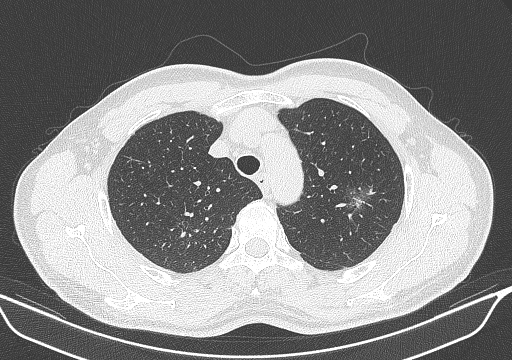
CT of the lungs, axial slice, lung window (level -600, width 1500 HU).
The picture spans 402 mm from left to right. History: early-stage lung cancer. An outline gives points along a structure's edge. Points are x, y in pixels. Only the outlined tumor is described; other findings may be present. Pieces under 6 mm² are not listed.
A lesion is seen in the upper left lung, surrounded by aerated lung; it measures about 2.3 x 2.2 cm here. Outline: 350,188 354,189 355,188 370,188 368,191 368,194 370,197 368,199 369,204 365,206 367,208 366,212 356,212 349,206 346,196 348,194 348,190. This is the known early-stage lung cancer.